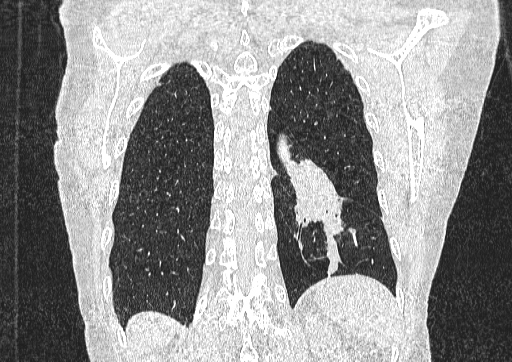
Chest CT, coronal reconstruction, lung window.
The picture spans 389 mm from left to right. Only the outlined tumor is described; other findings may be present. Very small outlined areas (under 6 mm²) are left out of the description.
Findings: There is a solid mass in the left lung, surrounded by aerated lung, measuring about 65 by 42 mm on this plane.
IMPRESSION: Suspicious for primary lung cancer.